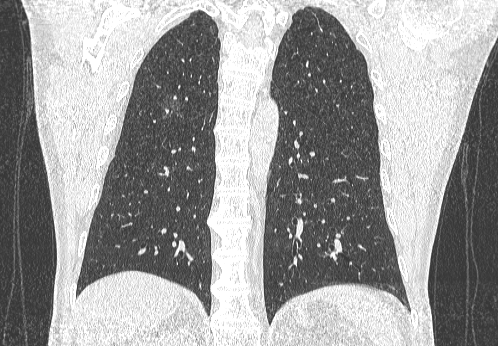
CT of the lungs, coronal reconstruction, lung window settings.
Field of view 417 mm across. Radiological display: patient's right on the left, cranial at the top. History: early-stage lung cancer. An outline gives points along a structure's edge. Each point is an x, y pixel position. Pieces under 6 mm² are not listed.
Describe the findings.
A pure ground-glass nodule is seen within the right lung, with aerated lung around it; it measures about 22 x 18 mm here. This is the known early-stage lung cancer.
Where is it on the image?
Its edge follows (167, 100) (176, 100) (177, 103) (181, 106) (181, 109) (173, 117) (170, 118) (168, 121) (163, 122) (161, 120) (162, 111) (159, 109) (159, 106) (164, 101).